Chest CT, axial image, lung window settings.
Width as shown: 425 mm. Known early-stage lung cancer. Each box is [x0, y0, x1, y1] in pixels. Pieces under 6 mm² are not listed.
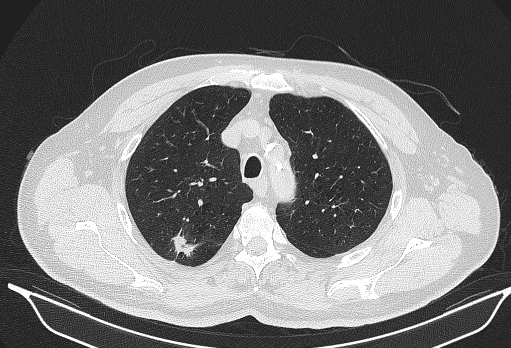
FINDINGS: A solid nodule is seen within the upper right lung, with aerated lung around it, toward the back; it measures about 22 x 21 mm here. Its bounding box is [173, 236, 196, 257].
Impression: This is the known early-stage lung cancer.